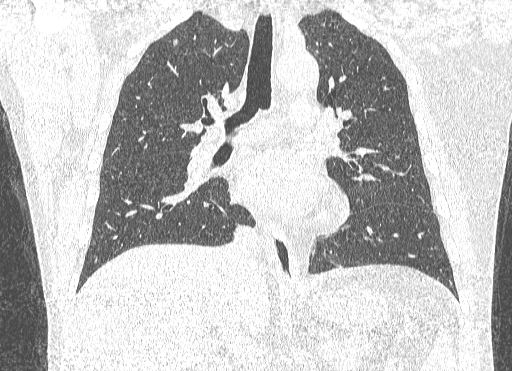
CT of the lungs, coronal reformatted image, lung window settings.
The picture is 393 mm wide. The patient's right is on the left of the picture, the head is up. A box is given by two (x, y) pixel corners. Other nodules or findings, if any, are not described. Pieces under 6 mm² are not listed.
There is a nodule within the upper right lung, with aerated lung around it, measuring about 8 by 5 mm on this plane. Only the margin of the tumor lies in this plane. Location on the image: (174, 36)-(180, 45).